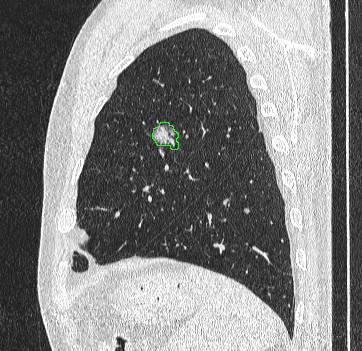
CT of the lungs, sagittal reformatted image of the left lung, lung window (level -500, width 1400 HU).
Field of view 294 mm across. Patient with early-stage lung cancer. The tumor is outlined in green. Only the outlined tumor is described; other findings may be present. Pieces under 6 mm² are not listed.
Findings: Solid nodule within the mid left lung, with aerated lung around it, about 2.4 x 1.9 cm in this plane.
Summary: In keeping with the known early-stage lung cancer.